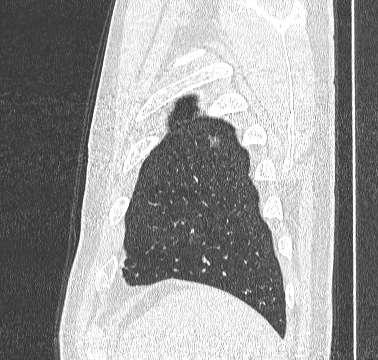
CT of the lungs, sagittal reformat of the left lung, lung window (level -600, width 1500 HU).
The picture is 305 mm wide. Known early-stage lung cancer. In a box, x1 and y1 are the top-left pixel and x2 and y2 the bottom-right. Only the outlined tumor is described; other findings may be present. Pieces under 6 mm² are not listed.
Nodule within the mid left lung, with aerated lung around it, about 14 by 13 mm in this plane. Position: x1=206 y1=135 x2=219 y2=149. This is the known early-stage lung cancer.